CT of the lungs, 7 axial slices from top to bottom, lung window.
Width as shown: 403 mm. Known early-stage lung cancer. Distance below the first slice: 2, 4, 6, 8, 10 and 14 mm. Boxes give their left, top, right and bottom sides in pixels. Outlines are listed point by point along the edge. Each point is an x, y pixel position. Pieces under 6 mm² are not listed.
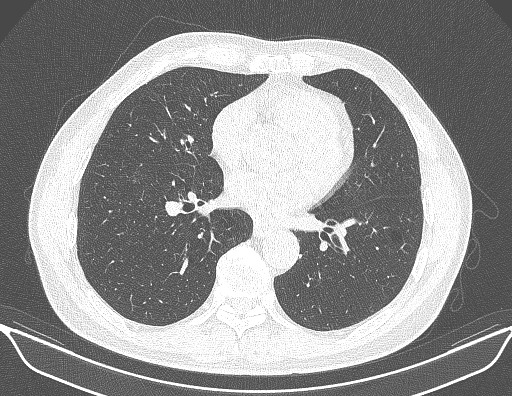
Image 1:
Two separate areas of tumor are outlined on this slice. The tumor lies in the right lung, surrounded by aerated lung. Part 1 measures about 13 by 10 mm. Part 2 measures about 5 by 3 mm. The tumor is larger on the slices below. Part 1. It lies within left=128, top=170, right=140, bottom=184. Part 2. Its edge follows (136, 188) (138, 188) (140, 192) (137, 189) (135, 189).
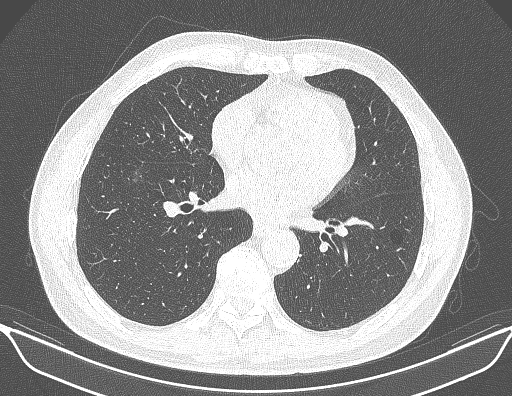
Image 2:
This slice shows a nodule within the right lung, with aerated lung around it, about 24 x 11 mm. Location on the image: left=129, top=165, right=141, bottom=194.
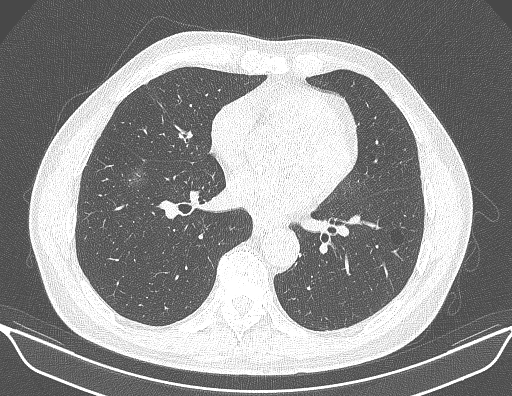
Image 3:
At this level it is about 26 by 14 mm. Position: left=128, top=163, right=144, bottom=195.
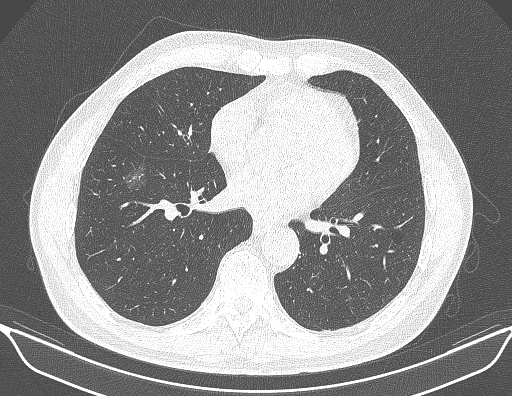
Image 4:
The nodule measures about 24 by 20 mm here. It lies within left=123, top=164, right=145, bottom=193.
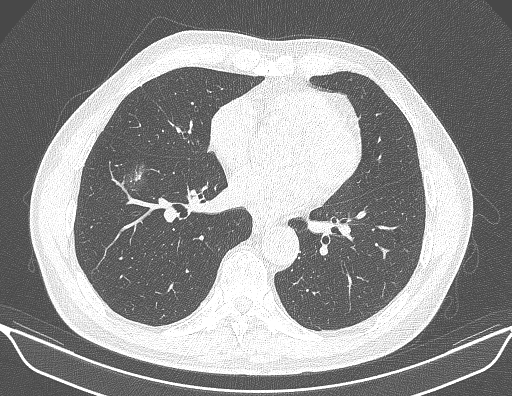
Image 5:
The nodule measures about 24 by 20 mm here. Its bounding box is left=123, top=162, right=147, bottom=191.
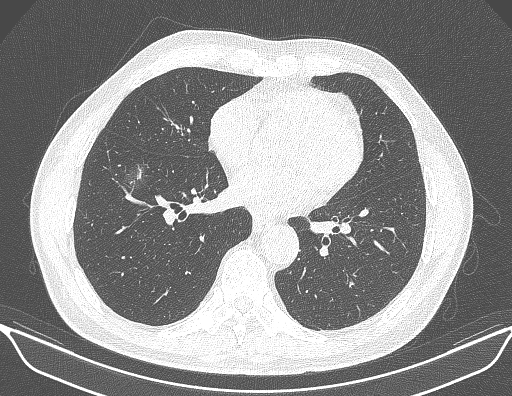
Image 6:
At this level it is about 23 by 19 mm. Its bounding box is left=124, top=163, right=148, bottom=190.
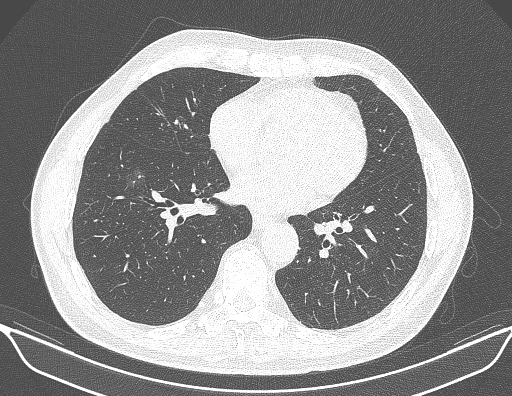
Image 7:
At this level it is about 2.0 x 1.5 cm. It lies within left=127, top=163, right=145, bottom=186.
Conclusion: The nodule measures 24 by 20 mm at its widest and spans 20 mm craniocaudally. In keeping with the known early-stage lung cancer.